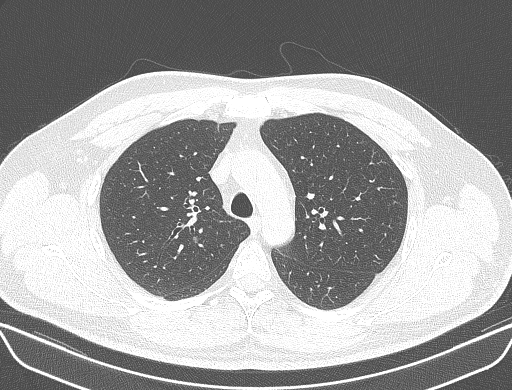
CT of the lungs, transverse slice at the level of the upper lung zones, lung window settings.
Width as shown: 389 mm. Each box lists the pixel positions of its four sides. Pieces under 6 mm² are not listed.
On this image: There is a nodule in the upper right lung, anteriorly, measuring about 9 x 8 mm on this slice. The tumor is larger on the slices below. It lies within left=216, top=121, right=224, bottom=131.